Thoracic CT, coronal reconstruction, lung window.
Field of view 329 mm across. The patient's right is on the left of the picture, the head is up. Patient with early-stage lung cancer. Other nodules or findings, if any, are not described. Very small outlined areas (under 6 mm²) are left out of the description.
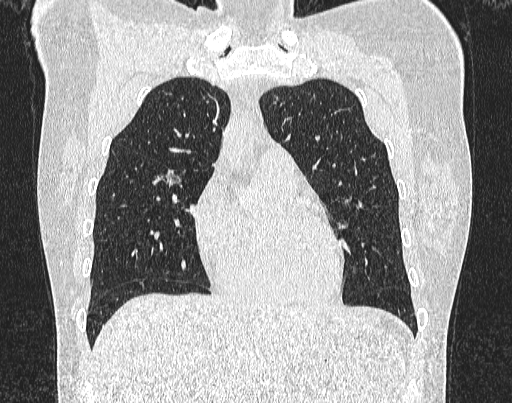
FINDINGS: A nodule is seen in the mid right lung, surrounded by aerated lung; it measures about 16 x 14 mm here.
Summary: This is the known early-stage lung cancer.